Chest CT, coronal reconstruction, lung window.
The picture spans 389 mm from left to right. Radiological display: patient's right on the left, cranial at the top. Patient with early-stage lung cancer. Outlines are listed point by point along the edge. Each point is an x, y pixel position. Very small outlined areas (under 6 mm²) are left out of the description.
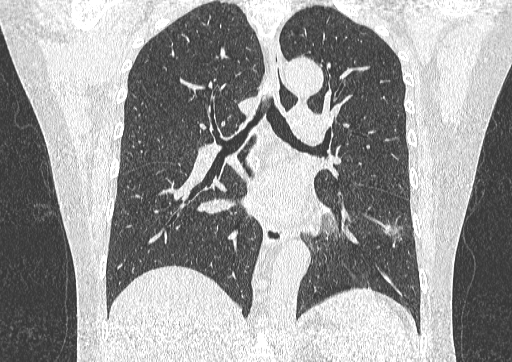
Findings: Nodule within the lower left lung, with aerated lung around it, about 16 x 15 mm in this plane. Its edge follows 386,221 392,221 393,224 397,224 398,226 401,226 401,232 399,237 385,236 384,224 386,223.
Summary: This is the known early-stage lung cancer.